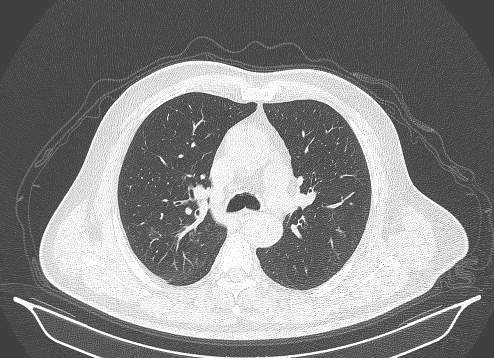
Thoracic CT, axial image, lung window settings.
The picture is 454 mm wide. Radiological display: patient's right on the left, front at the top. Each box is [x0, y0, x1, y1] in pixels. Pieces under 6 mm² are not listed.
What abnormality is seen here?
This slice shows a ground-glass nodule within the right lung, with aerated lung around it, toward the back, about 12 by 10 mm. Concerning for primary lung cancer.
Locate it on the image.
Its bounding box is [149, 227, 160, 239].